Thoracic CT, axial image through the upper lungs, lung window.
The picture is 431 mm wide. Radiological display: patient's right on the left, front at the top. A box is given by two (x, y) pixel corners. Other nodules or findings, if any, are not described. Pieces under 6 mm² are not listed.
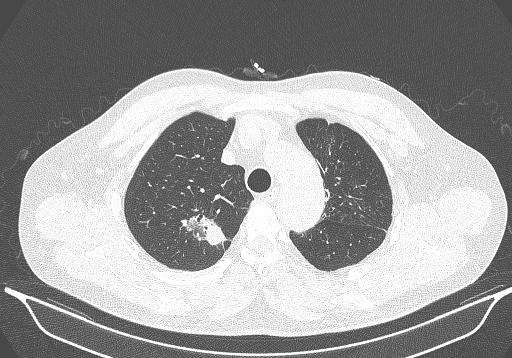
Findings: There is a mass in the upper right lung, posteriorly, measuring about 42 by 21 mm on this slice. Position: (182, 215)-(227, 245).
IMPRESSION: Concerning for primary lung cancer.